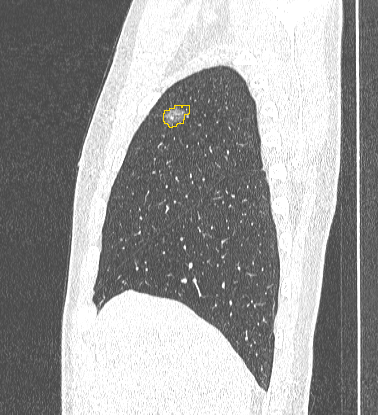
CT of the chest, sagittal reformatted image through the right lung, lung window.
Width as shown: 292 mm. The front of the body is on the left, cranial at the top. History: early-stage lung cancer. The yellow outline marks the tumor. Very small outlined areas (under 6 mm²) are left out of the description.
FINDINGS: This plane shows a nodule within the right lung, with aerated lung around it, about 2.2 x 1.5 cm.
Summary: In keeping with the known early-stage lung cancer.